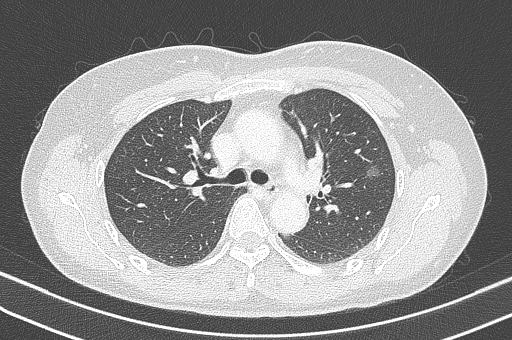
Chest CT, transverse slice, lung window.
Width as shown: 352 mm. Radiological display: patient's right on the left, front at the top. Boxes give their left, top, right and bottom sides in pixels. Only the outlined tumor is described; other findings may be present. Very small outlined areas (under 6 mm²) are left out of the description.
Description: A nodule is seen within the mid left lung, with aerated lung around it; it measures about 14 by 11 mm here. It lies within left=367, top=166, right=382, bottom=183.
Conclusion: Suspicious for primary lung cancer.